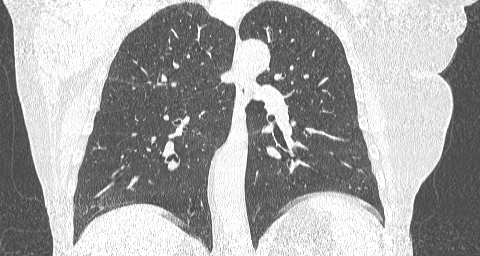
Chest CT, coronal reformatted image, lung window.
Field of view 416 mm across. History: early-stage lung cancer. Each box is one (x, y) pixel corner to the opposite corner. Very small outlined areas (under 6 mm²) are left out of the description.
FINDINGS: This plane shows a nodule in the right lung, surrounded by aerated lung, about 6 x 6 mm. Only the margin of the tumor lies in this plane. Its bounding box is (154, 82) to (160, 87).